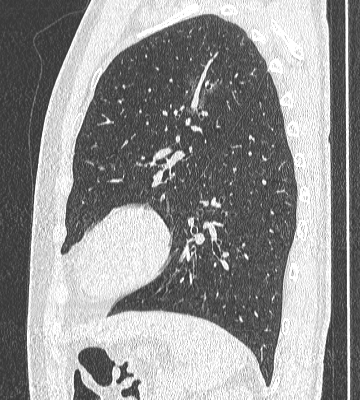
CT of the lungs, sagittal reformat through the left lung, lung window.
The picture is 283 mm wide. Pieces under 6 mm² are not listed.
Lesion within the upper left lung, with aerated lung around it, about 29 by 22 mm in this plane. Concerning for primary lung cancer.